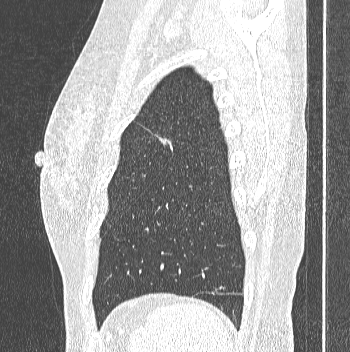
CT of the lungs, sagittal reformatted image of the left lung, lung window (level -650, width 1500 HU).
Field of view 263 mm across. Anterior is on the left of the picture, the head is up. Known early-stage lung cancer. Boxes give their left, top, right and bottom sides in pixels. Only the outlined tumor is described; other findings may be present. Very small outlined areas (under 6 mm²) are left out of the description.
Description: A nodule is seen within the mid left lung, with aerated lung around it; it measures about 14 by 10 mm here. Location on the image: left=162, top=138, right=174, bottom=152.
Summary: In keeping with the known early-stage lung cancer.